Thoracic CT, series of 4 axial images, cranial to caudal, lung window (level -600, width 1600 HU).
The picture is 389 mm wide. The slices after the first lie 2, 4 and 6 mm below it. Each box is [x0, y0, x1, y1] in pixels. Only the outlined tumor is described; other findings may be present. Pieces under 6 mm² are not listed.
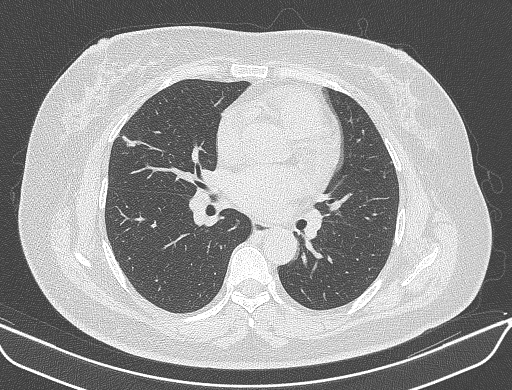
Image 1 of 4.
A solid nodule is seen within the mid right lung, with aerated lung around it, anteriorly; it measures about 14 x 10 mm here. Location on the image: [123, 134, 140, 146].
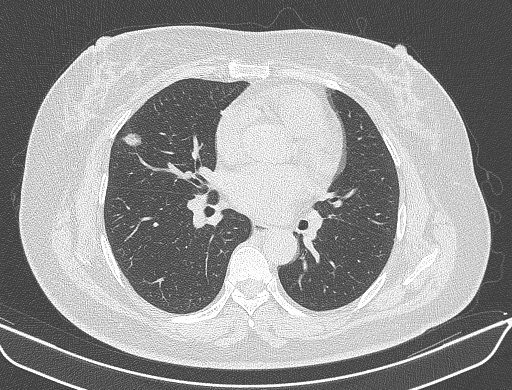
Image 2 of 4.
At this level it is about 1.6 x 1.1 cm.
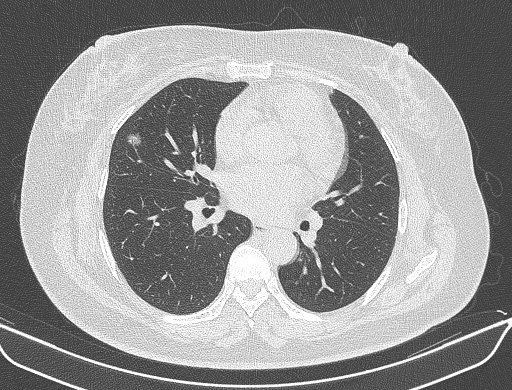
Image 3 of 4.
The nodule measures about 1.4 x 1.0 cm here. Its bounding box is [123, 134, 140, 145].
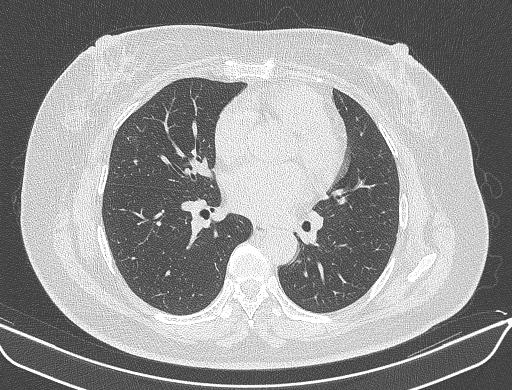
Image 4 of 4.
At this level it is about 9 x 6 mm. The tumor is larger on the slices above. Its bounding box is [129, 136, 138, 143].
IMPRESSION: The solid nodule measures 16 x 11 mm at its widest and spans 11 mm craniocaudally. Concerning for primary lung cancer.